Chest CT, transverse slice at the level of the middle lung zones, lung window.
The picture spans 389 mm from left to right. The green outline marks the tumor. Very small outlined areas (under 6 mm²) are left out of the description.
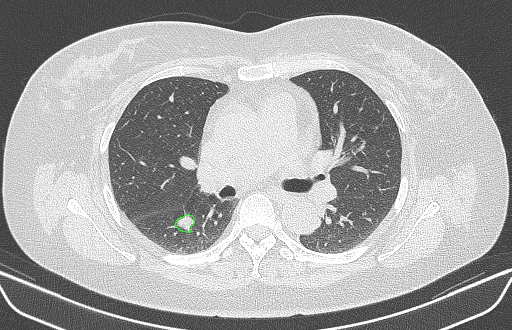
{"findings": "There is a solid nodule within the mid right lung, with aerated lung around it, toward the back, measuring about 14 by 12 mm on this slice.", "impression": "Suspicious for primary lung cancer."}